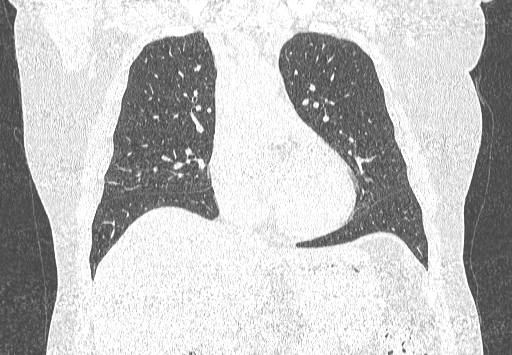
CT of the lungs, coronal reformat, lung window.
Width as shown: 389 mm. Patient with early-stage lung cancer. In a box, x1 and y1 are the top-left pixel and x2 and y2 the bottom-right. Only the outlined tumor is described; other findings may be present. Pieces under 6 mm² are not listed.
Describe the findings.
This plane shows a nodule within the right lung, with aerated lung around it, about 9 by 8 mm. Only the margin of the tumor lies in this plane.
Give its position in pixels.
Position: x1=123 y1=175 x2=132 y2=183.